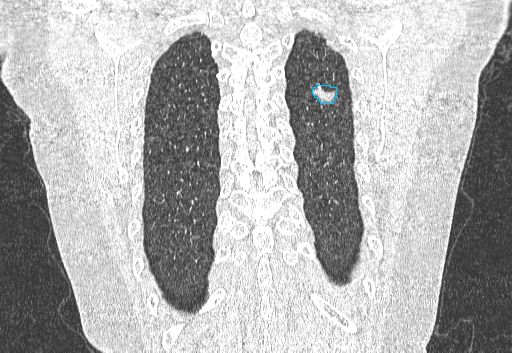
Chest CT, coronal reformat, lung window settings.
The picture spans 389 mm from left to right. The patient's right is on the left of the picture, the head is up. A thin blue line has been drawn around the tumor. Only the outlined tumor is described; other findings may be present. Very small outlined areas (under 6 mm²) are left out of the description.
This plane shows a nodule within the upper left lung, with aerated lung around it, about 18 x 16 mm. Concerning for primary lung cancer.